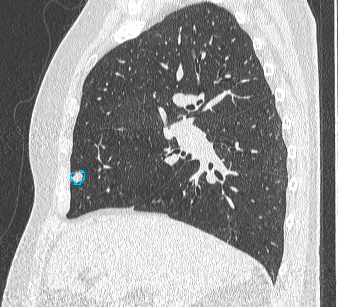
CT of the chest, sagittal reformat of the right lung, lung window settings.
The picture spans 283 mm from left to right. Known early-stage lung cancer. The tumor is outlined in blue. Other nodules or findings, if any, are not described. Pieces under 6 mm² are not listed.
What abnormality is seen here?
Solid nodule within the lower right lung, anteriorly, about 1.2 x 1.1 cm in this plane. In keeping with the known early-stage lung cancer.